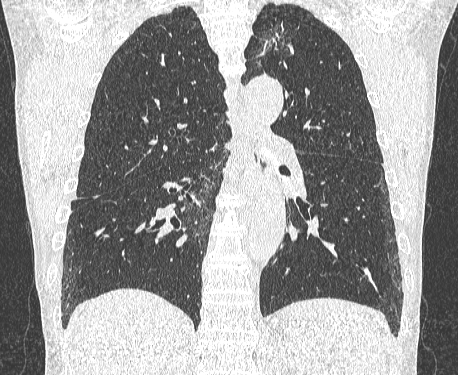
CT of the chest, coronal reconstruction, lung window.
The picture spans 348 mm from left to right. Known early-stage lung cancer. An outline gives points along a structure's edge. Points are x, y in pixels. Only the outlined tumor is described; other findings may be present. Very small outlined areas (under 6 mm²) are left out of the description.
On this image: This plane shows a mass in the upper left lung, about 3.9 x 3.6 cm. Its outline runs through (279, 18) (285, 18) (290, 24) (288, 33) (295, 38) (297, 43) (295, 49) (296, 57) (288, 58) (287, 60) (272, 57) (260, 62) (253, 56) (258, 42) (256, 33) (260, 31) (262, 22) (267, 21) (271, 24).
Summary: In keeping with the known early-stage lung cancer.